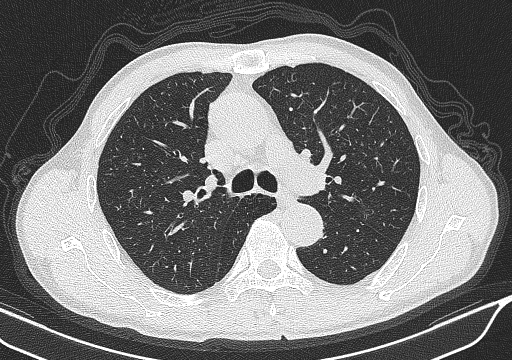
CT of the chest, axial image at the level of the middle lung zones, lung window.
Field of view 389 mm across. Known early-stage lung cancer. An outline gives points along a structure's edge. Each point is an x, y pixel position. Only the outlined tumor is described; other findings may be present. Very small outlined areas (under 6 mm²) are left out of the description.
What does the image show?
There is a lesion within the mid left lung, with aerated lung around it, measuring about 10 x 7 mm on this slice. This slice lies near the lower end of the tumor.
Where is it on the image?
Its outline runs through 364,211 366,213 370,212 373,217 363,219 361,216.